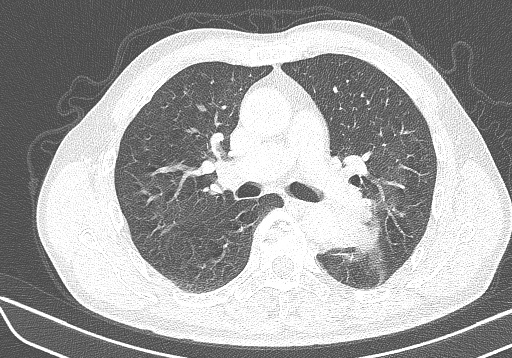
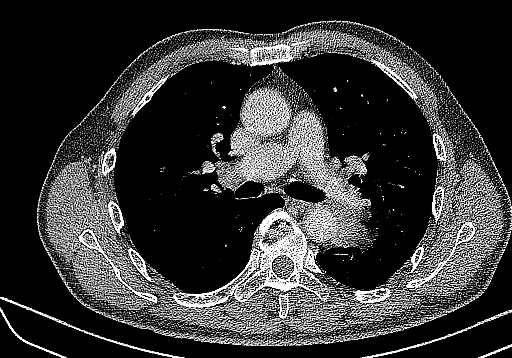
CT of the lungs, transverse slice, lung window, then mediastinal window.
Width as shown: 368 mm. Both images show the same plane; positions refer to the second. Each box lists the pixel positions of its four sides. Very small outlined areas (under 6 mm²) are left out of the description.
- Findings: This slice shows a solid mass within the mid left lung, posteriorly, about 37 by 30 mm.
- Position: left=336, top=206, right=381, bottom=249.
- Impression: Suspicious for primary lung cancer.